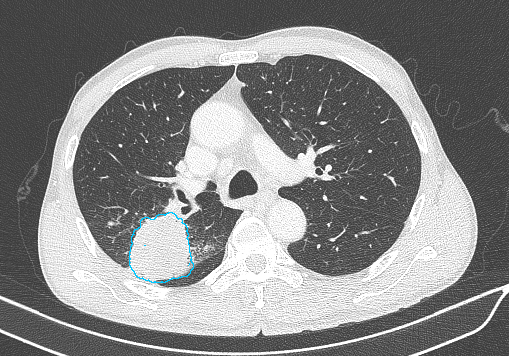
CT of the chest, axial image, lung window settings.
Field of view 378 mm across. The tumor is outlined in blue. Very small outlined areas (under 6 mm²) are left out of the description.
{"findings": "There is a solid mass within the right lung, posteriorly, measuring about 54 by 51 mm on this slice.", "impression": "Primary lung cancer should be considered."}